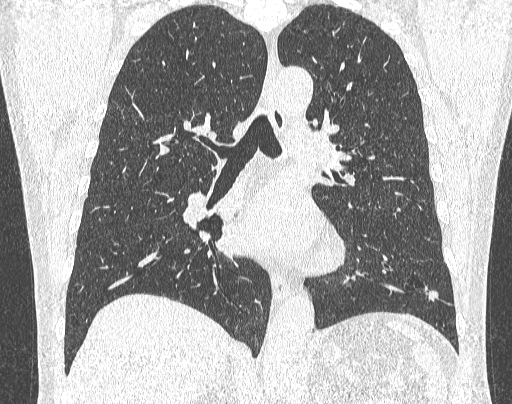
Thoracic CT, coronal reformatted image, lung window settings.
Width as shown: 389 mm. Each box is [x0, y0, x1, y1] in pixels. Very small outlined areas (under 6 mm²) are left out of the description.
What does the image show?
Lesion within the lower left lung, with aerated lung around it, about 30 x 16 mm in this plane. Primary lung cancer should be considered.
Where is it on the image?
Its bounding box is [406, 276, 438, 302].